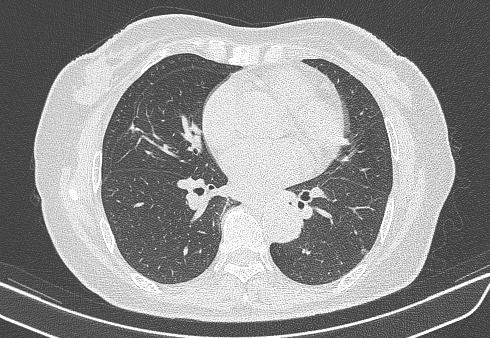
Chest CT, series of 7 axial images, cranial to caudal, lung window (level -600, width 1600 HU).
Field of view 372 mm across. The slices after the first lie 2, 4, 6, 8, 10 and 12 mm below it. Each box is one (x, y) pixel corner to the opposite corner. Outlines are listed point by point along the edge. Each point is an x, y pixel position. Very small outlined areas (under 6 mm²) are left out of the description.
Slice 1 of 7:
Nodule within the right lung, with aerated lung around it, about 9 by 6 mm in this plane. The tumor is larger on the slices below. Location on the image: (129, 125) to (138, 132).
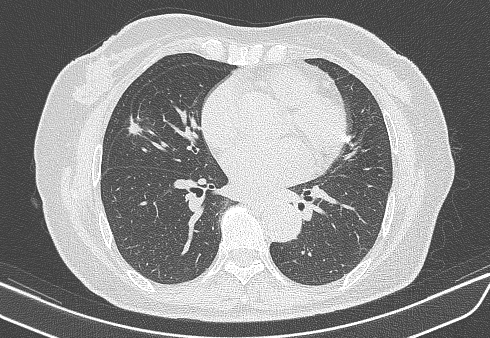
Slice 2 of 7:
At this level it is about 15 by 14 mm. Its bounding box is (128, 117) to (145, 135).
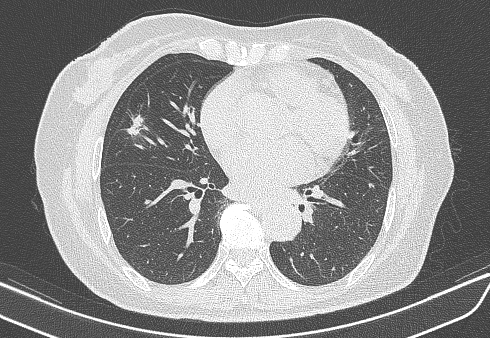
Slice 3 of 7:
At this level it is about 20 by 18 mm. It lies within (123, 113) to (146, 138).
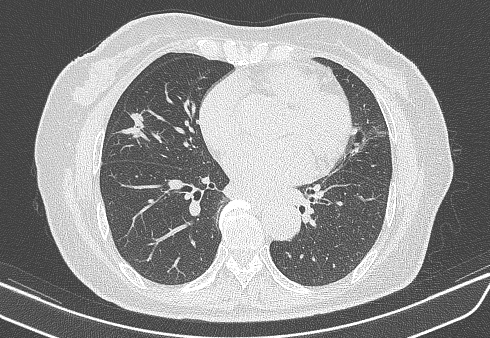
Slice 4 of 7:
At this level it is about 22 x 17 mm. Its bounding box is (121, 112) to (146, 139).
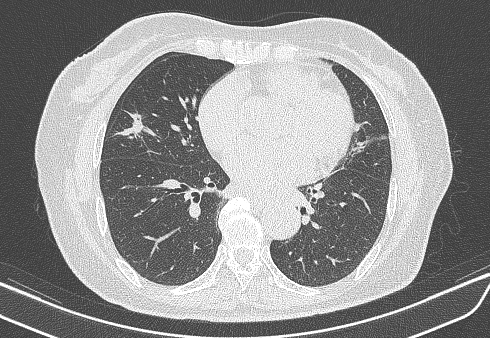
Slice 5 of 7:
At this level it is about 2.2 x 1.8 cm. Its outline runs through 137,113 140,115 141,120 147,129 146,132 142,133 139,138 134,136 130,138 127,135 123,137 120,133 121,130 125,127 128,127 133,122 132,116.
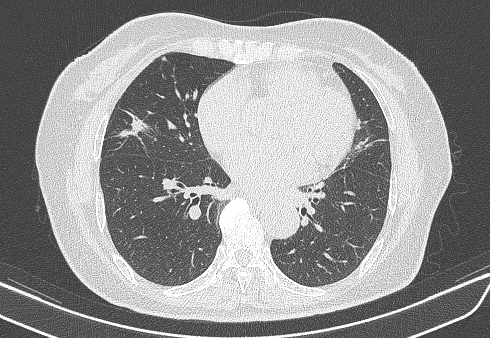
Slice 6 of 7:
It measures about 2.2 x 1.8 cm on this slice. Outline: 132,113 134,113 138,119 145,123 146,130 144,132 141,130 139,135 137,136 130,137 127,135 126,137 123,138 121,137 120,134 122,130 131,126 132,124 130,122 130,115.
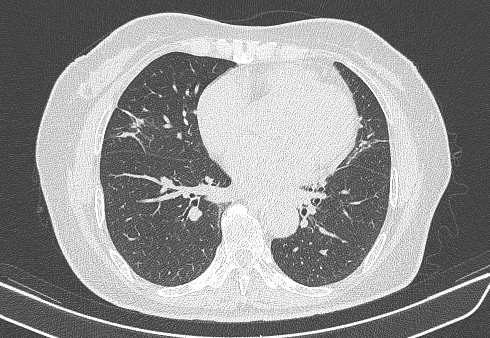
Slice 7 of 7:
At this level it is about 2.0 x 1.7 cm. Its outline runs through 132,114 136,116 136,120 140,124 143,123 145,126 143,128 140,127 137,129 139,131 137,135 127,134 123,137 121,134 124,130 131,131 136,129 130,123 130,116.
IMPRESSION: Solid nodule measuring 22 by 17 mm on its widest slice and 16 mm from top to bottom, volume about 2.2 mL. Concerning for primary lung cancer.